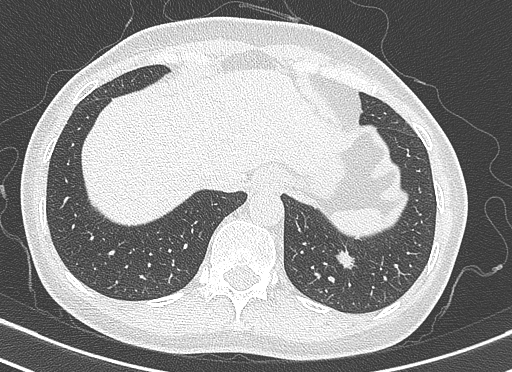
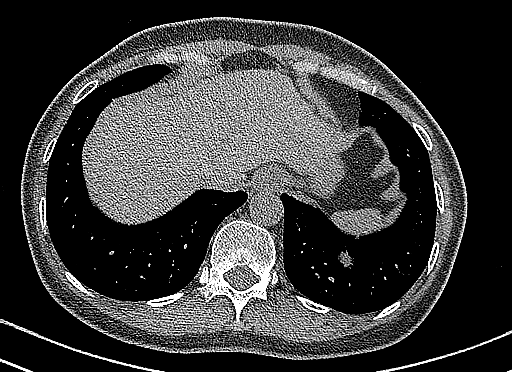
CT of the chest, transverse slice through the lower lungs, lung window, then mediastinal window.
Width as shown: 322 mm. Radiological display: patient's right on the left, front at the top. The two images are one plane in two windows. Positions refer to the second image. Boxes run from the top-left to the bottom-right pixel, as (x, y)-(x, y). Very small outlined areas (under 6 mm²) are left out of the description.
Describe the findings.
This slice shows a solid nodule within the lower left lung, with aerated lung around it, toward the back, about 1.4 x 1.1 cm. Primary lung cancer should be considered.
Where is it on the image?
It lies within (335, 250)-(355, 269).